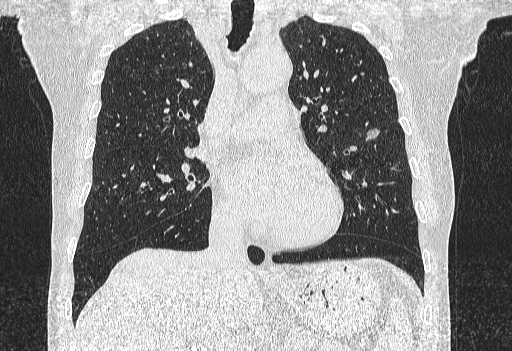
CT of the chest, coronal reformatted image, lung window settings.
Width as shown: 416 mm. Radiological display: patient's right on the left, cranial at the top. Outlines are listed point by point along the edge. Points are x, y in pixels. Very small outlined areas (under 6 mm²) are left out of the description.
A nodule is seen in the mid left lung, surrounded by aerated lung; it measures about 15 x 10 mm here. Its outline runs through 376,127 380,129 380,132 378,133 376,138 370,139 368,141 366,139 367,132 369,131 369,129 371,128 375,129. Concerning for primary lung cancer.